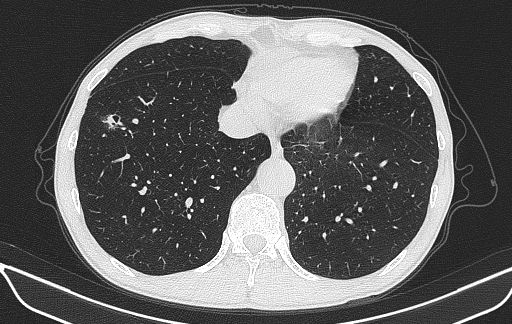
Thoracic CT, axial image, lung window (level -500, width 1400 HU).
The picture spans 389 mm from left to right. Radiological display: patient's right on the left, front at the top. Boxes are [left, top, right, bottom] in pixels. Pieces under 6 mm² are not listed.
This slice shows a nodule in the lower right lung, surrounded by aerated lung, about 16 by 14 mm. Position: [103, 113, 122, 129]. Suspicious for primary lung cancer.